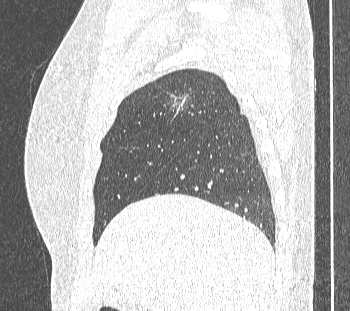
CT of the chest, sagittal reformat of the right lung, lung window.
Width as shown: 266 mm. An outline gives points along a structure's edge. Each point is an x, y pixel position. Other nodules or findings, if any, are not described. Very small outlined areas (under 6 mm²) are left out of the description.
- Findings: Nodule in the mid right lung, surrounded by aerated lung, about 20 by 15 mm in this plane.
- Position: (178, 91) (182, 92) (188, 91) (190, 93) (190, 99) (187, 99) (185, 101) (184, 110) (181, 111) (180, 114) (178, 115) (178, 112) (174, 110) (173, 103) (171, 102) (171, 96) (174, 93) (176, 95).
- Impression: Suspicious for primary lung cancer.